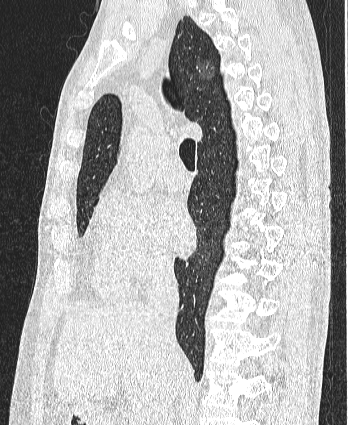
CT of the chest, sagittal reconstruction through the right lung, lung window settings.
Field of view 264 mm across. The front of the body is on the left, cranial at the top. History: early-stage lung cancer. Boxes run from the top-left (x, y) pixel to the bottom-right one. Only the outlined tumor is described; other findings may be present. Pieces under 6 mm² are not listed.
Description: There is a nodule in the upper right lung, measuring about 1.8 x 1.4 cm on this plane. It lies within (196, 59) to (215, 79).
Impression: In keeping with the known early-stage lung cancer.